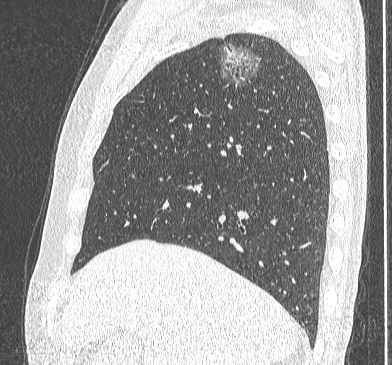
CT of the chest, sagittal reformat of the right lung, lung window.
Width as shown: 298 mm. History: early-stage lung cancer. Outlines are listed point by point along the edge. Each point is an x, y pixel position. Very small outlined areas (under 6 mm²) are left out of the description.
On this image: There is a mass in the upper right lung, surrounded by aerated lung, measuring about 3.9 x 3.7 cm on this plane. Outline: (225, 41) (232, 41) (235, 45) (247, 47) (247, 49) (252, 50) (253, 53) (259, 54) (260, 65) (257, 69) (258, 74) (249, 80) (248, 86) (231, 86) (229, 83) (225, 82) (224, 78) (218, 78) (218, 72) (220, 70) (215, 51) (221, 50).
Conclusion: In keeping with the known early-stage lung cancer.